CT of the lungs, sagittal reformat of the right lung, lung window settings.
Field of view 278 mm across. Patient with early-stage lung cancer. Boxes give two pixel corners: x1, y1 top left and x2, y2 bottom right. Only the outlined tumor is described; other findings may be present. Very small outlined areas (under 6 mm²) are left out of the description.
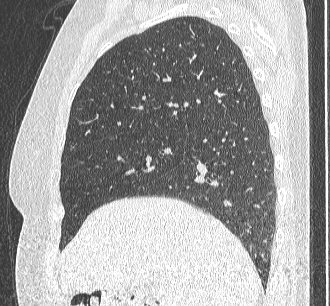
Description: Nodule in the upper right lung, surrounded by aerated lung, toward the back, about 7 by 7 mm in this plane. This plane passes near the tumor's edge. Location on the image: x1=206 y1=49 x2=213 y2=55.